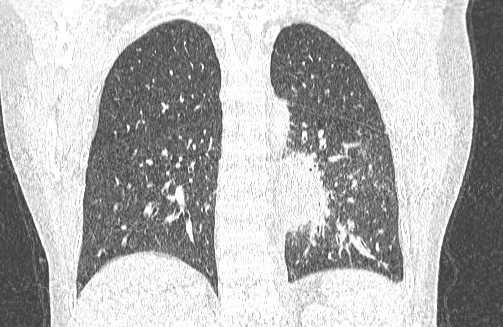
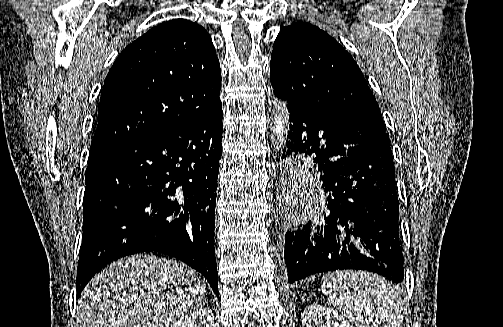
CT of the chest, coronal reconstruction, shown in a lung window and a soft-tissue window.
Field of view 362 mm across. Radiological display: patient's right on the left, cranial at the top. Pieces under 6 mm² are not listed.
There is a solid mass within the lower left lung, measuring about 5.9 x 3.8 cm on this plane. It has a median density of about 55 HU. Suspicious for primary lung cancer.